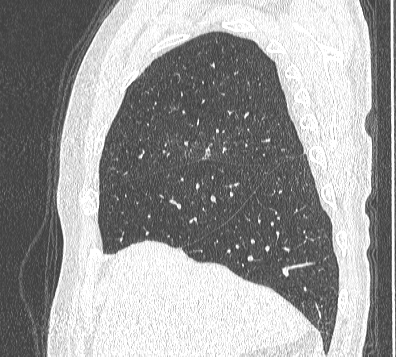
CT of the chest, sagittal reformat of the right lung, lung window.
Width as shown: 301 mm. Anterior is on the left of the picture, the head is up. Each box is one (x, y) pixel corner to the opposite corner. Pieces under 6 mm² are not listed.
FINDINGS: Lesion within the mid right lung, with aerated lung around it, about 13 x 8 mm in this plane. This plane passes near the tumor's edge. Position: (204, 142) to (214, 157).